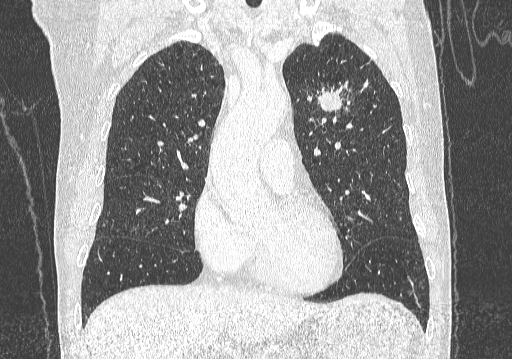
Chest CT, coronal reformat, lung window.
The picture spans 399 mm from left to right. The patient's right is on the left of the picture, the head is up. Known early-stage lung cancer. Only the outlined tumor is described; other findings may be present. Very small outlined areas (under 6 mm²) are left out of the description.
Description: A solid nodule is seen in the left lung, surrounded by aerated lung; it measures about 21 by 19 mm here.
Summary: This is the known early-stage lung cancer.